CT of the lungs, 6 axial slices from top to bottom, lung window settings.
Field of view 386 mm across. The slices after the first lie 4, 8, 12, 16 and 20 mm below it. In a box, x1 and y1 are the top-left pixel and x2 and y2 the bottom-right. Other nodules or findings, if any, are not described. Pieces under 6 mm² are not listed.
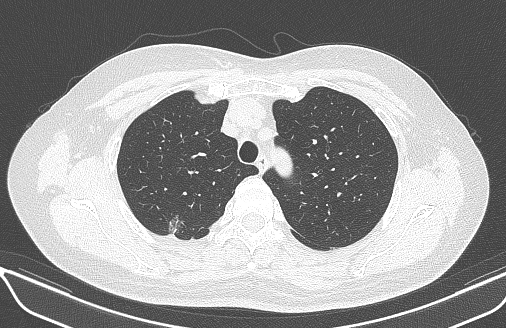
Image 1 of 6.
Lesion in the upper right lung, surrounded by aerated lung, toward the back, about 1.4 x 1.2 cm in this plane. The tumor is larger on the slices below. Location on the image: x1=168 y1=217 x2=185 y2=233.
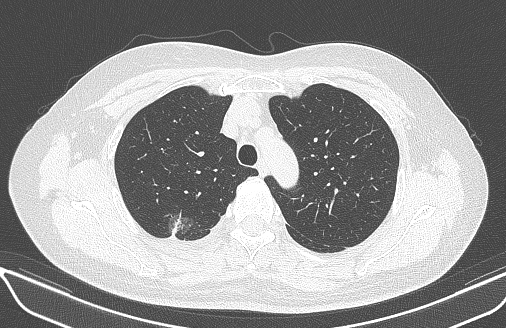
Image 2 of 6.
At this level it is about 21 x 16 mm.
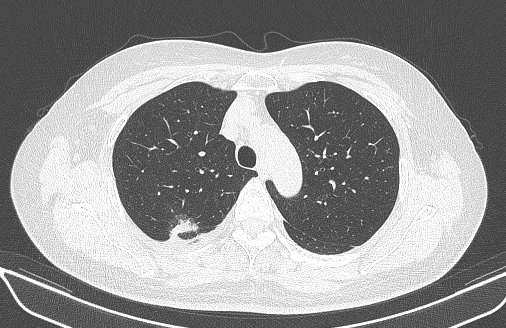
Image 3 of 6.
Solid lesion within the upper right lung, posteriorly, about 26 by 21 mm in this plane.
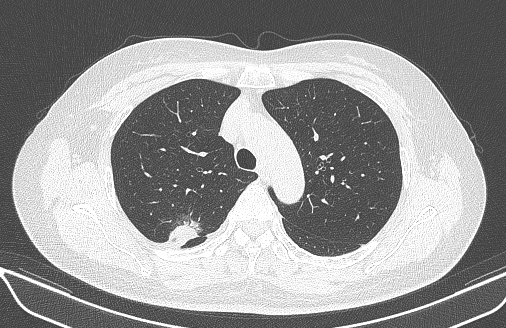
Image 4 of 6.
At this level it is about 3.2 x 1.9 cm.
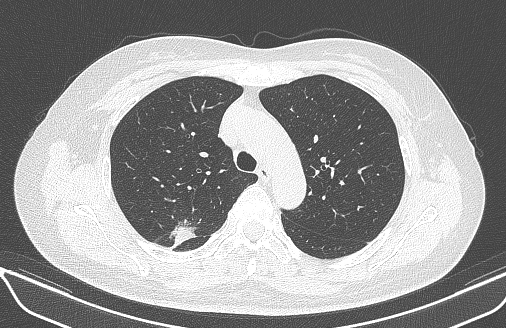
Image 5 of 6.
Solid lesion within the upper right lung, with aerated lung around it, posteriorly, about 24 by 18 mm in this plane.
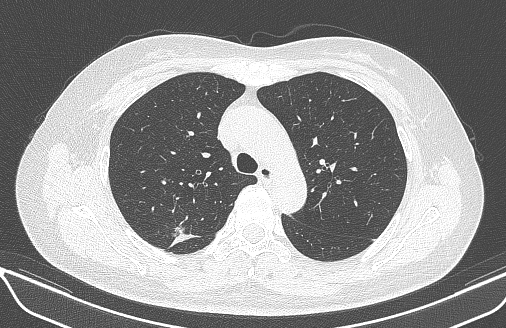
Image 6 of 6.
At this level it is about 24 x 13 mm.
Conclusion: Solid mass measuring 3.2 x 1.9 cm on its widest slice and 24 mm from top to bottom, volume about 5.4 mL. Primary lung cancer should be considered.